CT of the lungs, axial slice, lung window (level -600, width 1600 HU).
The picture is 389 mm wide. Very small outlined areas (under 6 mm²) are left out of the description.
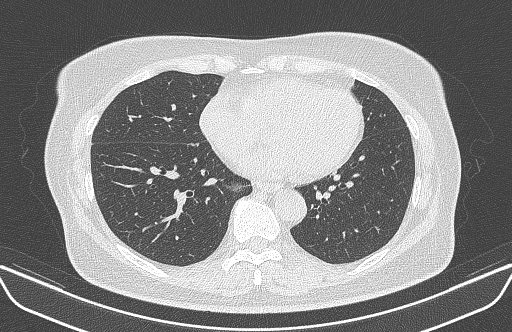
Nodule in the right lung, about 18 by 10 mm in this plane. Suspicious for primary lung cancer.